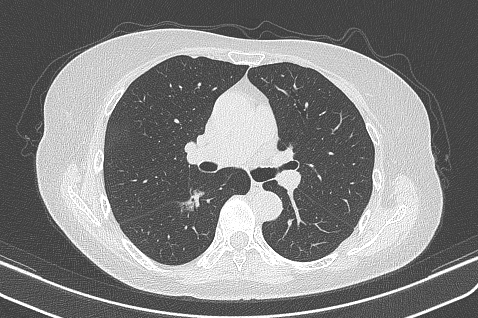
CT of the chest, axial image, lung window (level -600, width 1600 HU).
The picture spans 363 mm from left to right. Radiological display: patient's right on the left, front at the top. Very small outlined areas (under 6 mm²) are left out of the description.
Description: There is a nodule in the mid right lung, measuring about 23 x 15 mm on this slice.
Impression: Suspicious for primary lung cancer.